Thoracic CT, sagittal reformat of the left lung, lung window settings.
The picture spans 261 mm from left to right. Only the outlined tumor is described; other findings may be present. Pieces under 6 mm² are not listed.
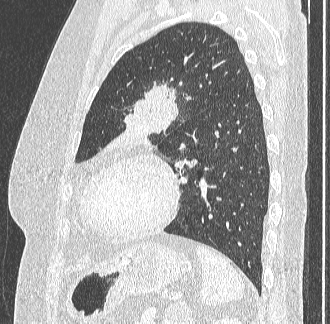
There is a solid mass within the mid left lung, measuring about 50 by 33 mm on this plane. Concerning for primary lung cancer.